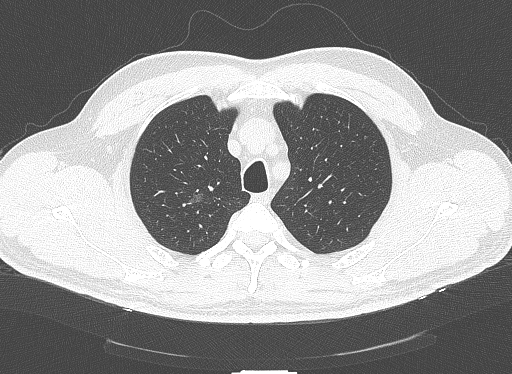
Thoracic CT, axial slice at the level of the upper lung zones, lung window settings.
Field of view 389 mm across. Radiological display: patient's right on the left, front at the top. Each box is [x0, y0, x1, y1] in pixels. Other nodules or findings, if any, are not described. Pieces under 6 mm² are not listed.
There is a nodule within the upper right lung, with aerated lung around it, measuring about 12 by 11 mm on this slice. The tumor is larger on the slices below. Its bounding box is [190, 192, 203, 205].